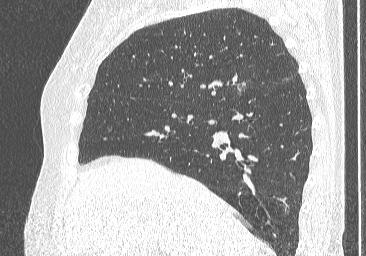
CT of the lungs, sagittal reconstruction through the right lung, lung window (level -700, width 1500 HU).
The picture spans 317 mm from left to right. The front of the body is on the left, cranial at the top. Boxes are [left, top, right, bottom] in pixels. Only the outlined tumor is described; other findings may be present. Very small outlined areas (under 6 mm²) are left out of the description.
Description: Nodule in the right lung, surrounded by aerated lung, about 1.3 x 1.3 cm in this plane. Position: [236, 81, 248, 94].
Summary: Primary lung cancer should be considered.